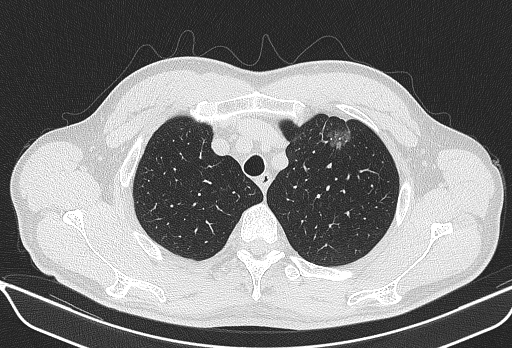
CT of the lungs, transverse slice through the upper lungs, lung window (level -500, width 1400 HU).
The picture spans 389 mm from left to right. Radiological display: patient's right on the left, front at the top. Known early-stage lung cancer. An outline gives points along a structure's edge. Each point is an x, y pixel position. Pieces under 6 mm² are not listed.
- Findings: Nodule within the upper left lung, with aerated lung around it, anteriorly, about 2.1 x 1.8 cm in this plane.
- Position: 334,126 339,126 341,129 345,127 349,130 351,134 350,141 338,149 333,146 325,135 328,130 330,129 333,130.
- Impression: This is the known early-stage lung cancer.